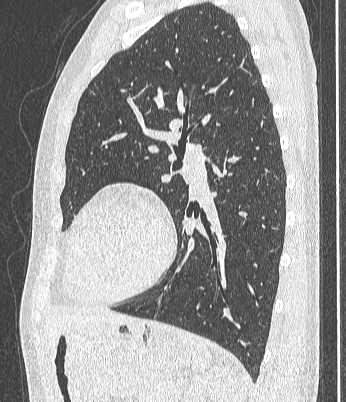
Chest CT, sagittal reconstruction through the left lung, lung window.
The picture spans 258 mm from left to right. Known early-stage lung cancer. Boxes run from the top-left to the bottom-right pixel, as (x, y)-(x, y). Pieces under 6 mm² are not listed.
On this image: There is a nodule in the upper left lung, surrounded by aerated lung, toward the front, measuring about 8 x 4 mm on this plane. Only the margin of the tumor lies in this plane. Position: (90, 87)-(95, 96).